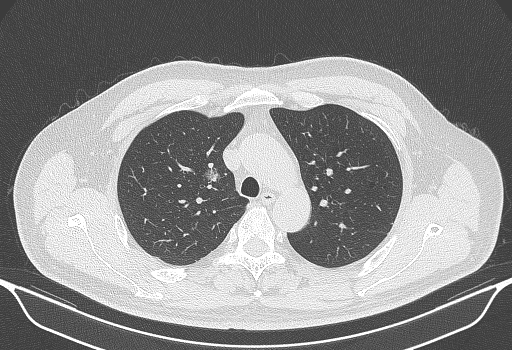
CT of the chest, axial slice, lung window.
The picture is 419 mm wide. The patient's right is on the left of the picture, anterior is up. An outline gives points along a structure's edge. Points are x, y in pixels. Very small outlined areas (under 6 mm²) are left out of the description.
FINDINGS: Nodule within the right lung, with aerated lung around it, about 13 by 12 mm in this plane. Outline: (210, 168) (212, 169) (216, 168) (220, 174) (216, 181) (208, 179) (205, 175) (206, 171).
Summary: Concerning for primary lung cancer.